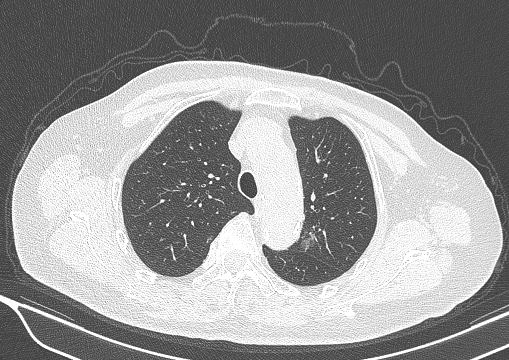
CT of the chest, series of 5 axial images, cranial to caudal, lung window (level -650, width 1500 HU).
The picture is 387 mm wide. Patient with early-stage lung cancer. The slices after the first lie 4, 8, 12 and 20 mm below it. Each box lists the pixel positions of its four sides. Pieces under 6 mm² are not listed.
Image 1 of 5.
A nodule is seen in the upper left lung, surrounded by aerated lung, toward the back; it measures about 21 x 11 mm here.
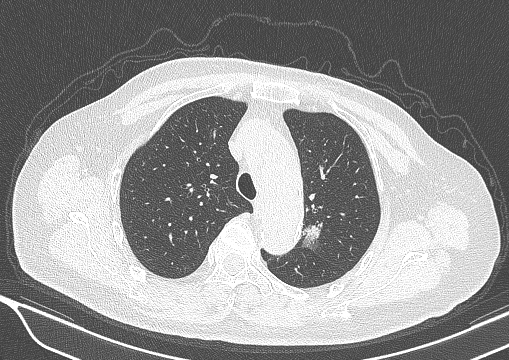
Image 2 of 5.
A nodule is seen in the upper left lung, posteriorly; it measures about 23 x 16 mm here.
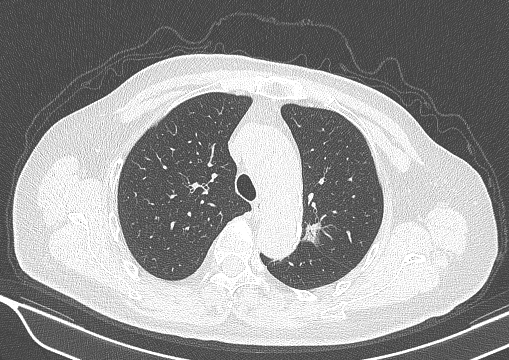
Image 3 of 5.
The nodule measures about 18 by 17 mm here.
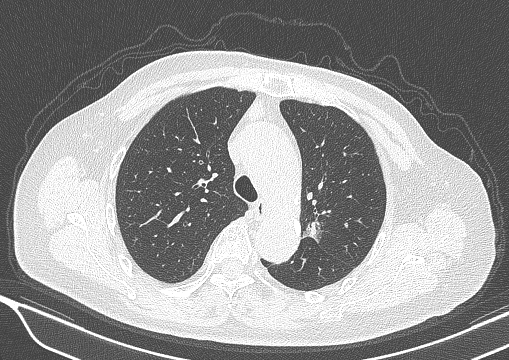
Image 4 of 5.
This slice shows a nodule within the upper left lung, with aerated lung around it, toward the back, about 17 x 15 mm.
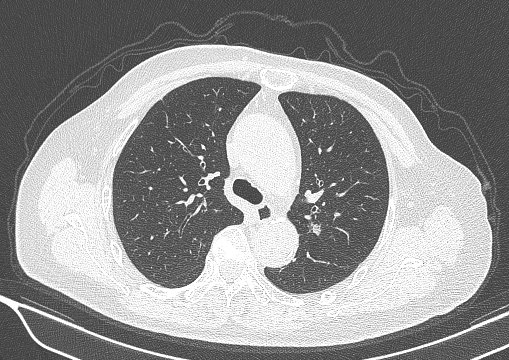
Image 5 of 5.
Nodule within the left lung, with aerated lung around it, about 1.0 x 1.0 cm in this plane. This slice lies near the lower end of the tumor. Position: left=309, top=223, right=321, bottom=235.
Conclusion: The nodule measures 2.3 x 1.6 cm at its widest and spans 26 mm craniocaudally. In keeping with the known early-stage lung cancer.